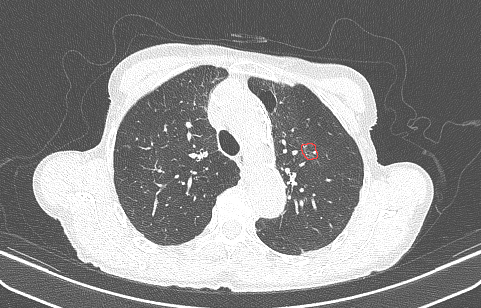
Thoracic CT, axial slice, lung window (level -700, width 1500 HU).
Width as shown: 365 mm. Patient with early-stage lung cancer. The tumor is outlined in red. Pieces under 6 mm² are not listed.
- Findings: A nodule is seen in the upper left lung, surrounded by aerated lung; it measures about 14 x 11 mm here.
- Impression: This is the known early-stage lung cancer.